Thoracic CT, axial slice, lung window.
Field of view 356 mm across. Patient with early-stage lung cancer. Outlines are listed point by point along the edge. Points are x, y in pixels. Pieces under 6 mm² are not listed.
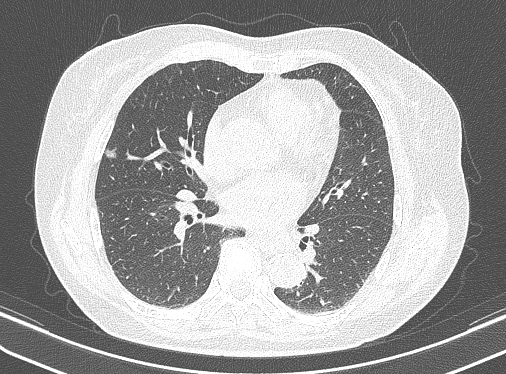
Findings: There is a nodule in the right lung, measuring about 10 x 9 mm on this slice. Outline: 110,146 113,146 116,149 117,151 116,158 112,157 108,158 106,156 105,151.
Conclusion: In keeping with the known early-stage lung cancer.